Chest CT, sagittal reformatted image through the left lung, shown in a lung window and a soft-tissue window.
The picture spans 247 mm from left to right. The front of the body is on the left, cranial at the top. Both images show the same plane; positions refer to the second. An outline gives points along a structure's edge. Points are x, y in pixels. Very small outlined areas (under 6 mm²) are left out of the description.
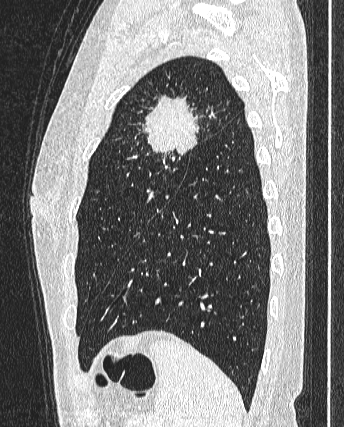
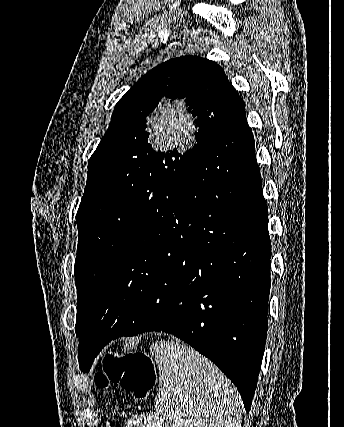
Findings: This plane shows a solid mass in the left lung, surrounded by aerated lung, about 46 x 42 mm. It has a median density of about 40 HU. Its edge follows 177,95 185,97 189,109 195,114 193,126 197,131 196,144 190,151 180,151 179,149 175,155 167,152 156,153 152,146 146,144 145,141 144,127 147,115 155,108 160,97 175,99.
Conclusion: Concerning for primary lung cancer.